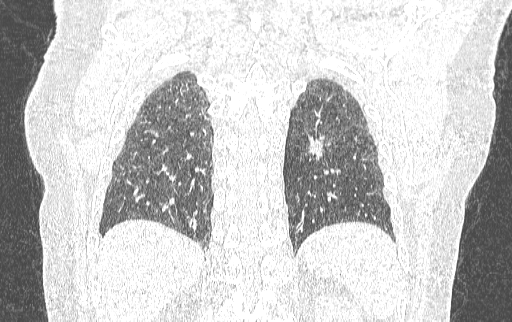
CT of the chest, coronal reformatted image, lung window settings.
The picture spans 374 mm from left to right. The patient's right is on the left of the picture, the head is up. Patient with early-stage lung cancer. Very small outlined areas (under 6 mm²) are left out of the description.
Findings: There is a solid nodule within the left lung, with aerated lung around it, measuring about 16 x 15 mm on this plane.
Conclusion: This is the known early-stage lung cancer.